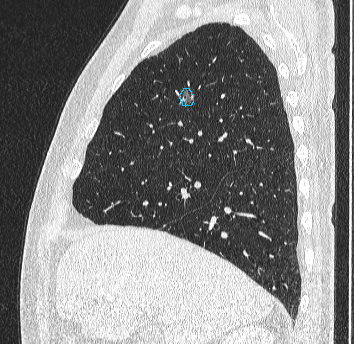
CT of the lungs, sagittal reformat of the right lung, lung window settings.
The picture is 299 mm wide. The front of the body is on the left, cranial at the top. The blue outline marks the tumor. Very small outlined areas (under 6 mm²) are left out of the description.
A nodule is seen within the right lung, with aerated lung around it; it measures about 14 by 11 mm here. Concerning for primary lung cancer.